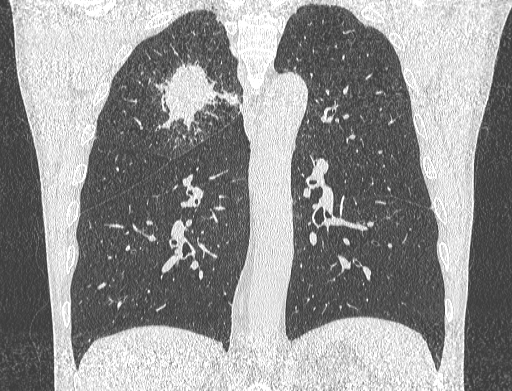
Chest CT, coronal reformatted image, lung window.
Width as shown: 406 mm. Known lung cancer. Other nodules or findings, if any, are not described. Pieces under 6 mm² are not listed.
Description: This plane shows a solid mass in the upper right lung, about 4.9 x 4.5 cm.
Impression: This is the known lung cancer.